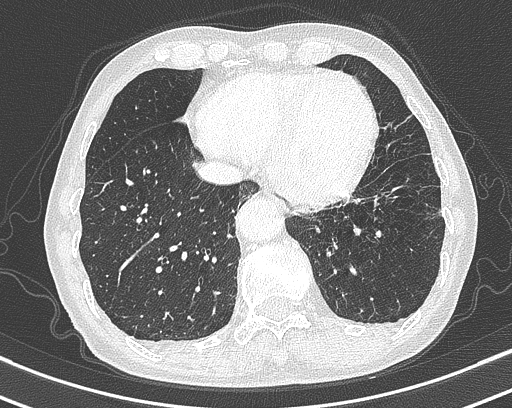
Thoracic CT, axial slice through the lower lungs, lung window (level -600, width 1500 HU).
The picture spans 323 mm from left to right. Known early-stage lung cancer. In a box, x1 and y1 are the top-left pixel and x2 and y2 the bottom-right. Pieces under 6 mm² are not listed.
On this image: This slice shows a nodule in the lower left lung, about 9 by 8 mm. Location on the image: x1=429 y1=206 x2=440 y2=217.
Conclusion: In keeping with the known early-stage lung cancer.